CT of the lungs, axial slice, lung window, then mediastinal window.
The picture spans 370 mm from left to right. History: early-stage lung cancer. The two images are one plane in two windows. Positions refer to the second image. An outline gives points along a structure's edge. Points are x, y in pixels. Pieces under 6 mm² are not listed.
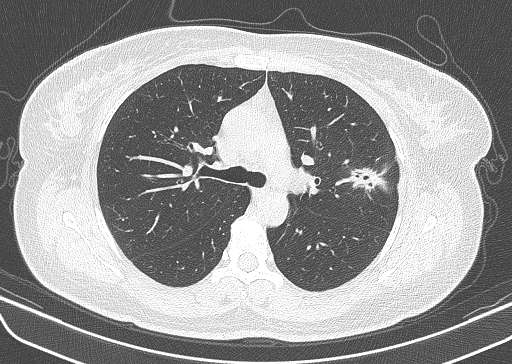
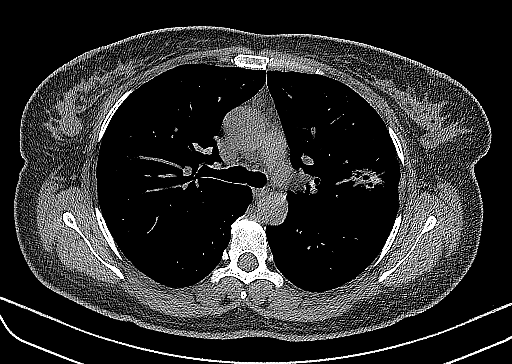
A nodule is seen in the left lung, surrounded by aerated lung; it measures about 2.6 x 1.8 cm here. Outline: (368, 166) (371, 167) (375, 173) (379, 173) (379, 176) (377, 177) (381, 179) (382, 181) (381, 184) (369, 190) (366, 190) (364, 188) (357, 189) (354, 188) (352, 181) (348, 180) (351, 171) (356, 168) (360, 167) (365, 168). This is the known early-stage lung cancer.